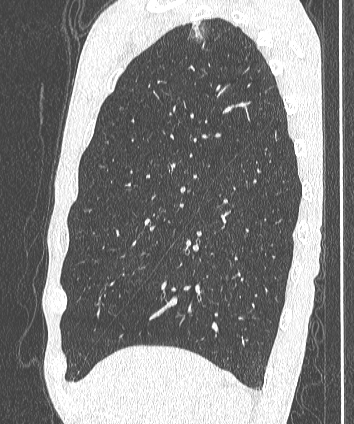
CT of the chest, sagittal reformatted image through the left lung, lung window settings.
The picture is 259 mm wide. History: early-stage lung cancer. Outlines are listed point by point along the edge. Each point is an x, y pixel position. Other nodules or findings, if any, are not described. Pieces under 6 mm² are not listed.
Findings: Nodule within the upper left lung, about 18 x 16 mm in this plane. Its outline runs through 194,22 199,22 200,26 201,23 204,23 204,25 207,26 209,30 209,35 206,40 206,43 203,43 202,41 200,43 193,43 193,40 190,37 190,31 192,29.
Impression: In keeping with the known early-stage lung cancer.